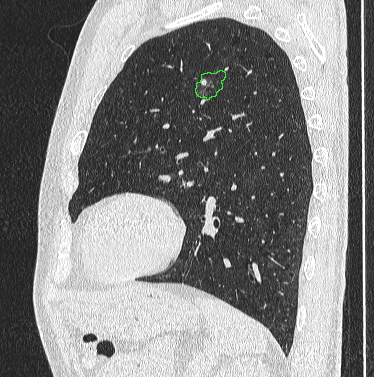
CT of the chest, sagittal reformat through the left lung, lung window (level -500, width 1400 HU).
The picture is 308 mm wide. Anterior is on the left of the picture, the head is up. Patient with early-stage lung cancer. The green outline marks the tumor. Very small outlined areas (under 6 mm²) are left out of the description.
- Findings: There is a nodule in the upper left lung, surrounded by aerated lung, measuring about 28 by 20 mm on this plane.
- Impression: In keeping with the known early-stage lung cancer.